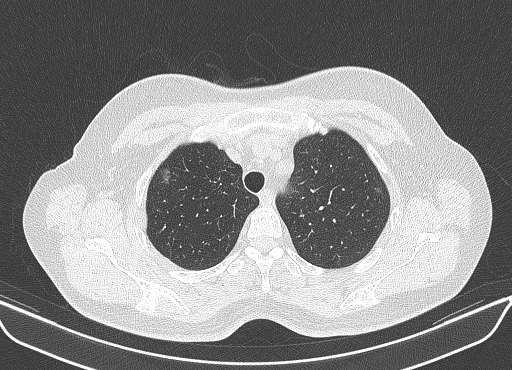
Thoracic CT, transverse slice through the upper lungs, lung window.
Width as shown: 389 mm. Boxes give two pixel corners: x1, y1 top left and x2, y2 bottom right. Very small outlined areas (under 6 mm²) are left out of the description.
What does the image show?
A nodule is seen within the upper right lung, with aerated lung around it; it measures about 1.4 x 1.4 cm here. Concerning for primary lung cancer.
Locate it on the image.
Location on the image: x1=163 y1=167 x2=179 y2=184.